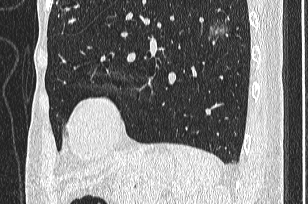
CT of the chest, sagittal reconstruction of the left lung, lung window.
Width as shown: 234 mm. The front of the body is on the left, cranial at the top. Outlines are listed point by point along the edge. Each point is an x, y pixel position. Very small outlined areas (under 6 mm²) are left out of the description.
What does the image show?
There is a nodule in the upper left lung, surrounded by aerated lung, toward the back, measuring about 20 x 17 mm on this plane. Suspicious for primary lung cancer.
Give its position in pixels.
Outline: (220, 20) (225, 20) (225, 25) (228, 26) (227, 40) (223, 42) (212, 42) (210, 37) (210, 26) (214, 26) (215, 22).